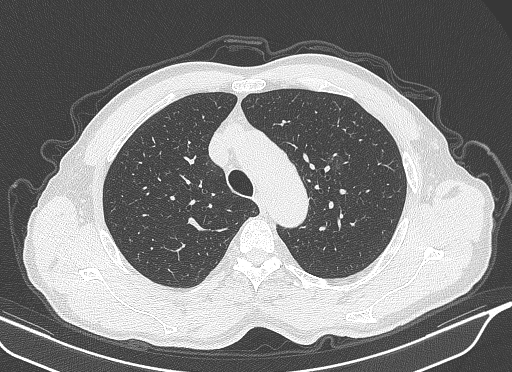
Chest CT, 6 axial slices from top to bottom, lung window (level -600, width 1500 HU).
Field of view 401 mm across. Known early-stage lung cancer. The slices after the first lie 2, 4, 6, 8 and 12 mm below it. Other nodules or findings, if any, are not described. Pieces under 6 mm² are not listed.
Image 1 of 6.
Ground-glass nodule within the upper left lung, with aerated lung around it, about 17 x 15 mm in this plane.
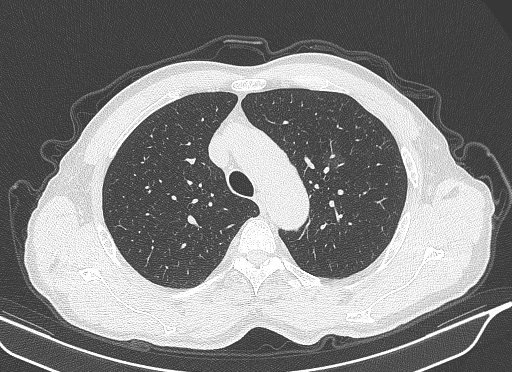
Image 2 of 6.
The ground-glass nodule measures about 1.8 x 1.6 cm here.
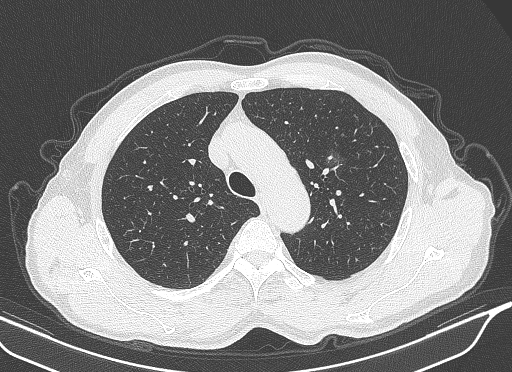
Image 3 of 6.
The ground-glass nodule measures about 22 x 17 mm here.
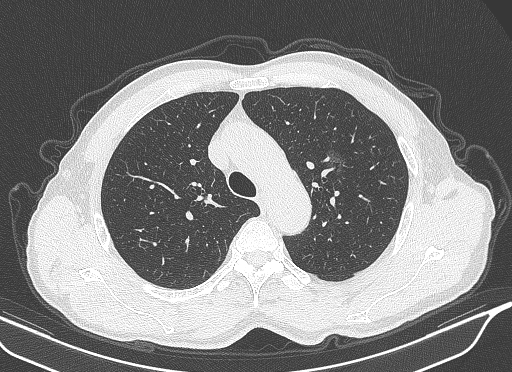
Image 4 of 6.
It measures about 23 x 18 mm on this slice.
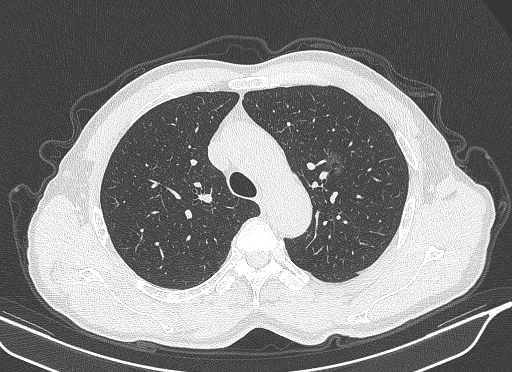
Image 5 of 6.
At this level it is about 22 x 18 mm.
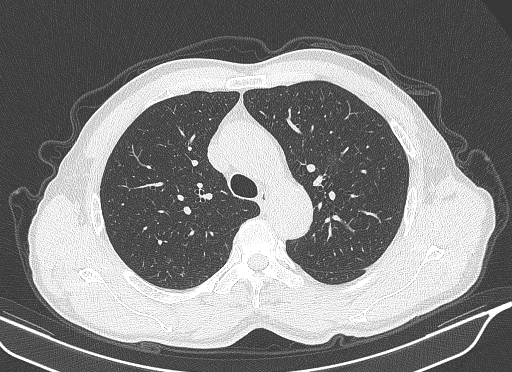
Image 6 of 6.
It measures about 18 by 14 mm on this slice.
IMPRESSION: The pure ground-glass nodule measures 23 by 18 mm at its widest and spans 17 mm craniocaudally. This is the known early-stage lung cancer.